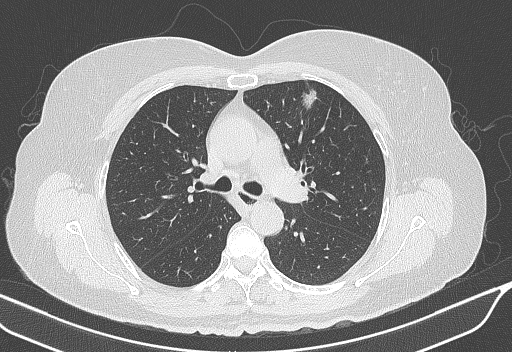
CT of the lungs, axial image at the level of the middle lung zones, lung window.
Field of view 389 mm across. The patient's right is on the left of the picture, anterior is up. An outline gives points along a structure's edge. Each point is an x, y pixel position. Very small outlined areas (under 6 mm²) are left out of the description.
This slice shows a nodule in the mid left lung, surrounded by aerated lung, anteriorly, about 15 x 13 mm. Outline: 308,88 314,91 316,99 313,101 313,104 311,106 307,107 304,106 300,99 302,92. Suspicious for primary lung cancer.